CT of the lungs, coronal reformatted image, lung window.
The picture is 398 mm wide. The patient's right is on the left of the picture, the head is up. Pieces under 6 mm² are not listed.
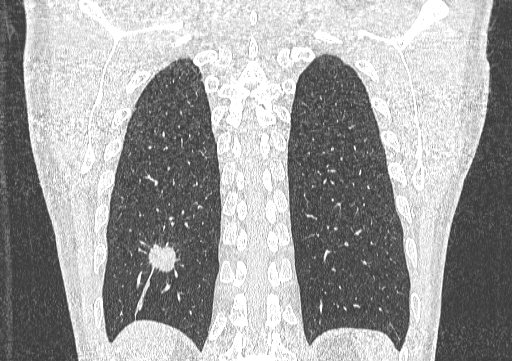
- Findings: Solid nodule within the lower right lung, with aerated lung around it, about 28 by 23 mm in this plane.
- Impression: Primary lung cancer should be considered.